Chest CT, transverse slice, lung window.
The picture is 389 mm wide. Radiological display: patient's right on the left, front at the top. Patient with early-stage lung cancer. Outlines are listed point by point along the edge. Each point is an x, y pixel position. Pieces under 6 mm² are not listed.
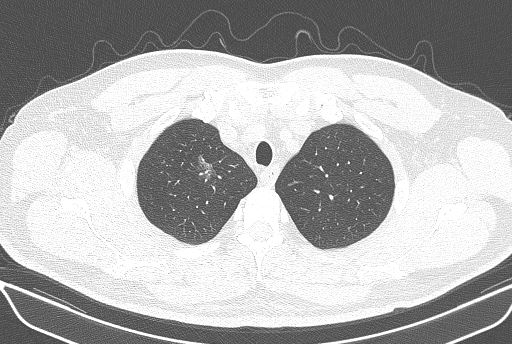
FINDINGS: A nodule is seen in the upper right lung, surrounded by aerated lung; it measures about 23 by 13 mm here. Its outline runs through 199,156 204,156 206,159 205,161 211,164 216,171 215,173 216,178 213,182 206,180 204,176 199,174 197,169 198,163 197,159.
Summary: This is the known early-stage lung cancer.